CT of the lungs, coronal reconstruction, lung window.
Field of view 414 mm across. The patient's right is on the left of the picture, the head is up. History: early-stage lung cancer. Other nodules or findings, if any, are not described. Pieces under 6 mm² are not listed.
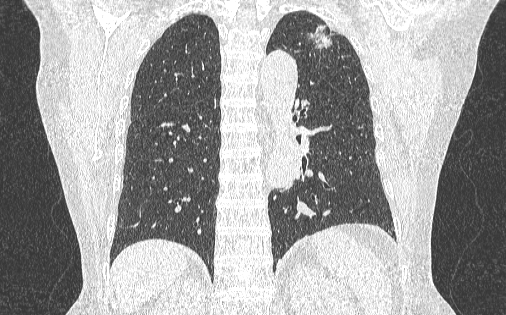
Nodule in the upper left lung, surrounded by aerated lung, about 2.4 x 2.2 cm in this plane. In keeping with the known early-stage lung cancer.